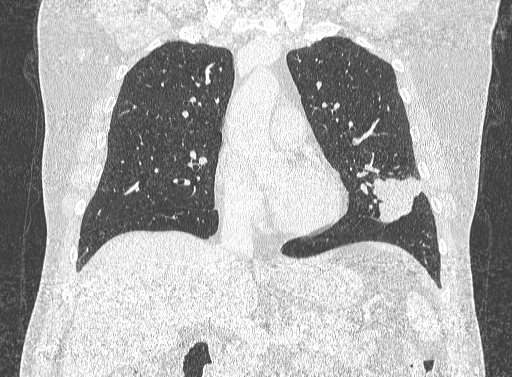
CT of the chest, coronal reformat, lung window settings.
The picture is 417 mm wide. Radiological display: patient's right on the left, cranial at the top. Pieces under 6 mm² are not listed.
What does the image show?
This plane shows a solid mass within the left lung, with aerated lung around it, about 47 x 40 mm. Concerning for primary lung cancer.